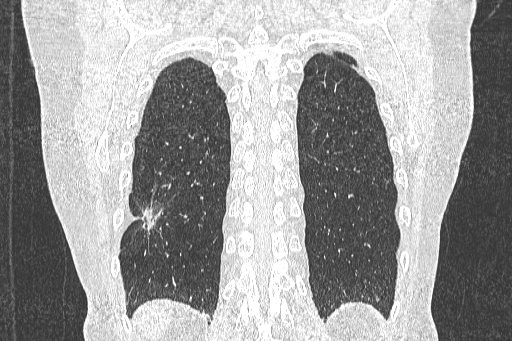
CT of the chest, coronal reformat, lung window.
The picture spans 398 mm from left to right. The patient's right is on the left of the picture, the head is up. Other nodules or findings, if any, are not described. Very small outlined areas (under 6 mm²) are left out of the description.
{"findings": "This plane shows a nodule in the lower right lung, surrounded by aerated lung, about 22 by 16 mm.", "impression": "Suspicious for primary lung cancer."}